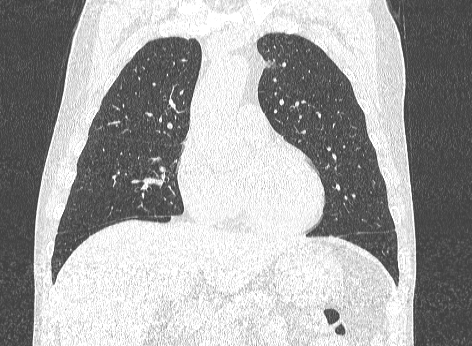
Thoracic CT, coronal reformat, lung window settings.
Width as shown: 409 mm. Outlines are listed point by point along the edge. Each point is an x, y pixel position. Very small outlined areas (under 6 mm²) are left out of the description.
{"findings": "This plane shows a nodule in the upper left lung, about 1.3 x 1.0 cm. This plane passes near the tumor's edge.", "position": "Its edge follows (270, 58) (273, 58) (275, 61) (279, 61) (279, 66) (275, 64) (274, 66) (272, 66) (270, 68) (267, 68) (266, 65) (269, 62)."}